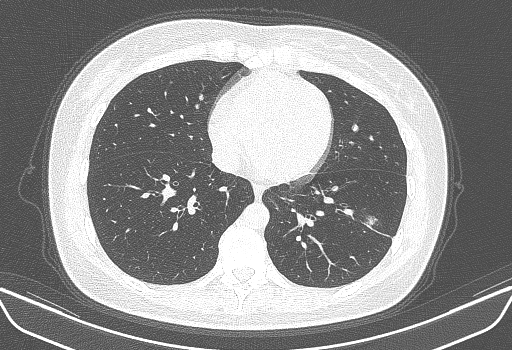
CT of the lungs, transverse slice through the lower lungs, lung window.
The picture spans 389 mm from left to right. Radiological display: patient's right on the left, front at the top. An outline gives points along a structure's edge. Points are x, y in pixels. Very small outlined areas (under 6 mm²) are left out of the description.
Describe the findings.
Nodule within the lower left lung, with aerated lung around it, posteriorly, about 12 by 10 mm in this plane. The tumor is larger on the slices above.
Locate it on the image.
Its edge follows 371,216 375,217 376,221 372,226 368,228 362,224 361,220 365,217 367,218.